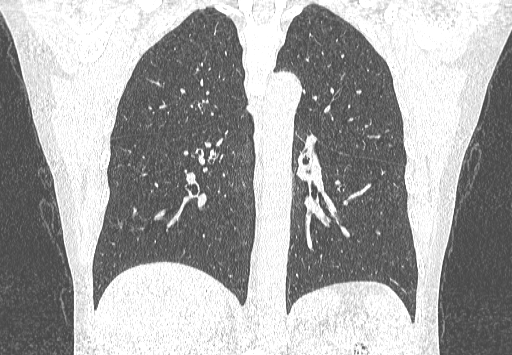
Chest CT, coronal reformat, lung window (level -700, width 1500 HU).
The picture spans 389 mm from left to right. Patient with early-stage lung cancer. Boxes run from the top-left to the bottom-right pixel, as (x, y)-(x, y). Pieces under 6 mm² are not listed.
FINDINGS: A nodule is seen within the right lung, with aerated lung around it; it measures about 9 by 6 mm here. This plane passes near the tumor's edge. Position: (199, 101)-(206, 110).